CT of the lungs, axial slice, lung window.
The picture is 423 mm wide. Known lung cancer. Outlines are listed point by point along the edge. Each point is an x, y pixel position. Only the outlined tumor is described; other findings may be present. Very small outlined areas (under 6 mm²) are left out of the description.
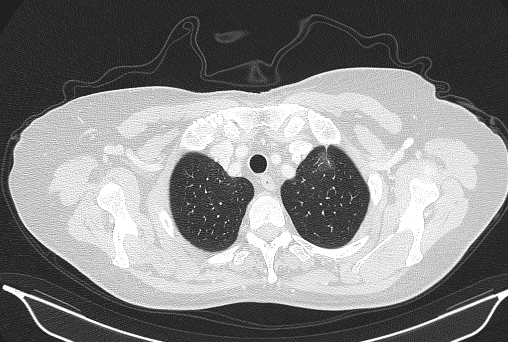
This slice shows a lesion in the upper left lung, surrounded by aerated lung, anteriorly, about 24 by 20 mm. Outline: 322,148 325,148 331,157 336,160 335,169 331,173 328,173 324,176 321,174 317,174 313,167 316,163 314,161 314,158 321,151. In keeping with the known lung cancer.